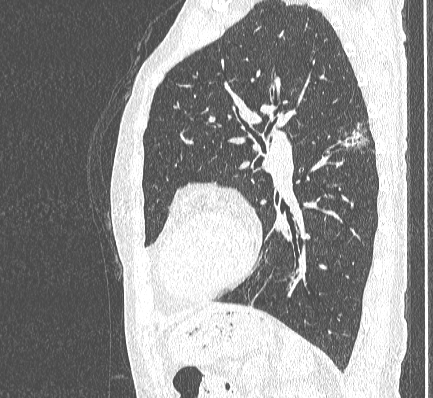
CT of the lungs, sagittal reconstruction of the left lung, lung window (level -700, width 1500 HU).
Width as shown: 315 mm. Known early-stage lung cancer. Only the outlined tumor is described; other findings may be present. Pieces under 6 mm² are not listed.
FINDINGS: This plane shows a nodule in the mid left lung, surrounded by aerated lung, toward the back, about 26 x 20 mm.
Summary: In keeping with the known early-stage lung cancer.